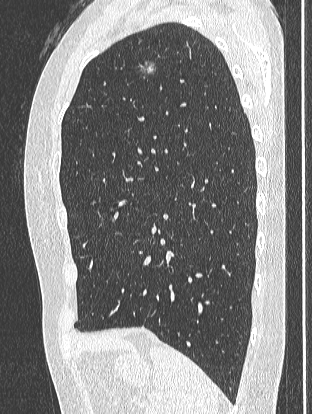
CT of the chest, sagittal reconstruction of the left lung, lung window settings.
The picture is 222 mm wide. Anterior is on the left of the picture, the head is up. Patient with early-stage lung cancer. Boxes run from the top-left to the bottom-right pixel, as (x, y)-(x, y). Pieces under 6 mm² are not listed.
Nodule within the upper left lung, with aerated lung around it, about 14 by 13 mm in this plane. It lies within (140, 60)-(158, 76). This is the known early-stage lung cancer.